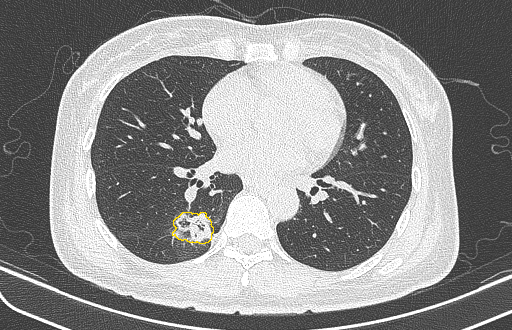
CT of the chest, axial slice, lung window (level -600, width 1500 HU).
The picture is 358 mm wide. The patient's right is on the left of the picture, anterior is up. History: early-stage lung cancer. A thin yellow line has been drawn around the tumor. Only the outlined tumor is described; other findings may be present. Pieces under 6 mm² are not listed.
FINDINGS: This slice shows a nodule in the right lung, toward the back, about 28 x 24 mm.
Summary: This is the known early-stage lung cancer.